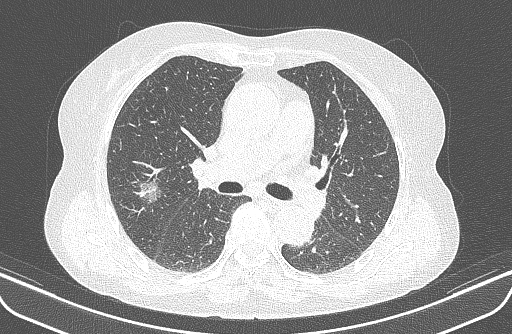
Chest CT, axial image through the mid lungs, lung window.
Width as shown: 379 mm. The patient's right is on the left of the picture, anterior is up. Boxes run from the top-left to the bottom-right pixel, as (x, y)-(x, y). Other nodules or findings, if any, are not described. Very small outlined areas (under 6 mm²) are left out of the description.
Description: This slice shows a nodule in the mid right lung, surrounded by aerated lung, about 18 x 18 mm. Its bounding box is (138, 180)-(159, 203).
IMPRESSION: Primary lung cancer should be considered.